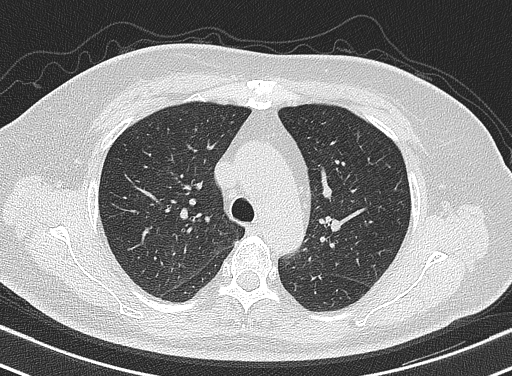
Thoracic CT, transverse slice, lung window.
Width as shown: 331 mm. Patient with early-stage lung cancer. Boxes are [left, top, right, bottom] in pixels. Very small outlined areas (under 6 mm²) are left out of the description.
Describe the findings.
This slice shows a nodule within the right lung, with aerated lung around it, toward the back, about 8 by 4 mm. This slice lies near the lower end of the tumor.
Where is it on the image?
It lies within [170, 266, 178, 277].